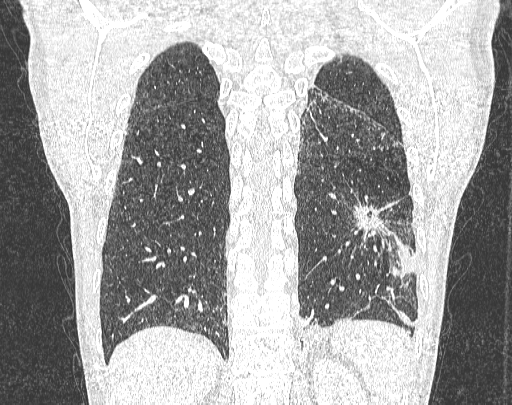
CT of the chest, coronal reconstruction, lung window (level -600, width 1500 HU).
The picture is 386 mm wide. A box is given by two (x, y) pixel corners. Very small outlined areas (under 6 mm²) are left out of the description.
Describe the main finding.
There is a lesion within the left lung, measuring about 25 x 25 mm on this plane. Concerning for primary lung cancer.
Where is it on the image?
It lies within (356, 204)-(385, 231).